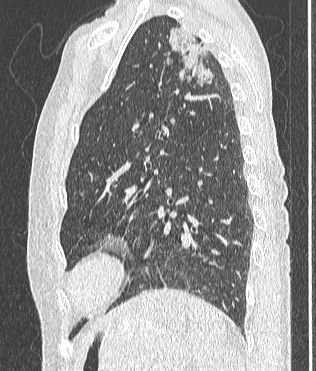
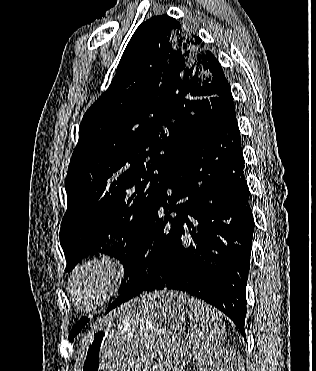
Thoracic CT, sagittal reformat of the left lung, lung window, then mediastinal window.
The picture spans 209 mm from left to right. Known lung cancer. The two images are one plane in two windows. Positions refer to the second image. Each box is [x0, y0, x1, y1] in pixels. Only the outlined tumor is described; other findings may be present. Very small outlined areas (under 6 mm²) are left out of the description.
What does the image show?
Solid mass in the upper left lung, about 44 by 30 mm in this plane. This is the known lung cancer.
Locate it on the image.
Location on the image: [160, 27, 214, 84].